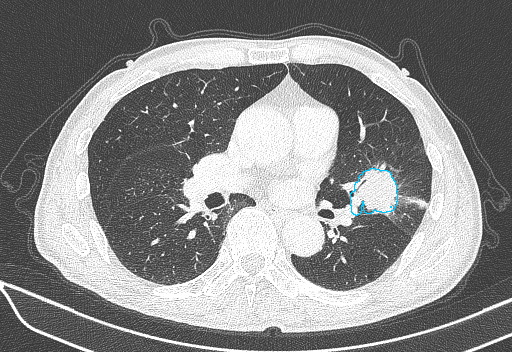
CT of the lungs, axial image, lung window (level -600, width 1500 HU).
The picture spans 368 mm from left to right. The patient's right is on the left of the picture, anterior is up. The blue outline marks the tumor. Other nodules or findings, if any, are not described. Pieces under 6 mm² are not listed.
- Findings: A solid mass is seen within the mid left lung; it measures about 39 x 34 mm here.
- Impression: Primary lung cancer should be considered.